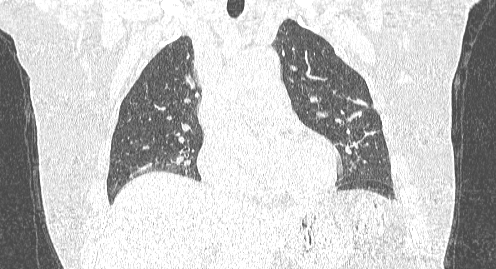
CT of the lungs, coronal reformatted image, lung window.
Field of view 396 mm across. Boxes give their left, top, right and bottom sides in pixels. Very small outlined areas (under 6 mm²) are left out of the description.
{"findings": "This plane shows a lesion within the mid left lung, with aerated lung around it, about 12 by 8 mm. This plane passes near the tumor's edge.", "position": "It lies within left=349, top=111, right=362, bottom=120."}